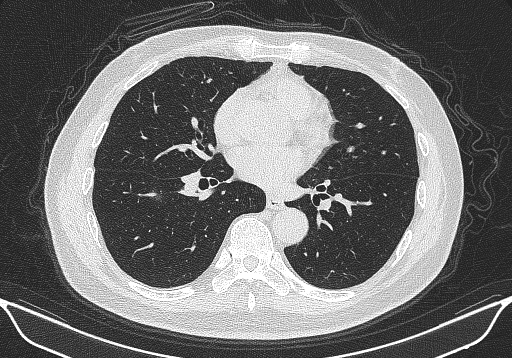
CT of the chest, series of 6 axial images, cranial to caudal, lung window (level -500, width 1400 HU).
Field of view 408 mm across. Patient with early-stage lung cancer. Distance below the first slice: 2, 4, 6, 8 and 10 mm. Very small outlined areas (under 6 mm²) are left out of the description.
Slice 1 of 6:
There is a nodule within the right lung, with aerated lung around it, measuring about 19 by 17 mm on this slice.
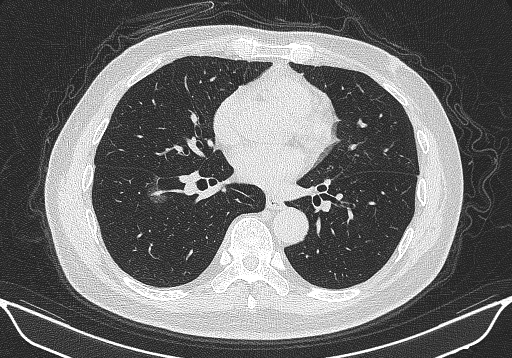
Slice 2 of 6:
At this level it is about 23 x 19 mm.
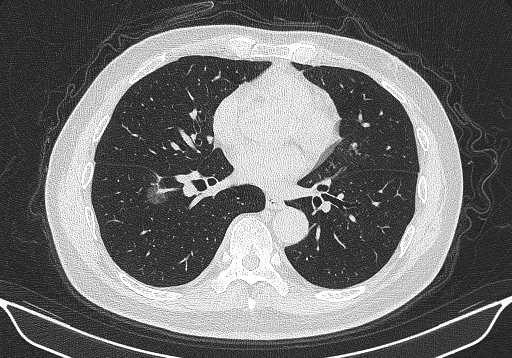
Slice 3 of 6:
At this level it is about 26 by 23 mm.
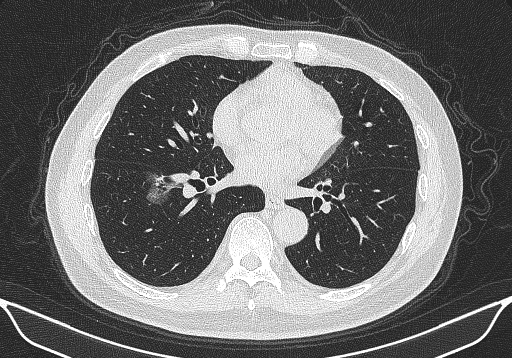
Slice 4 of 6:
It measures about 26 by 25 mm on this slice.
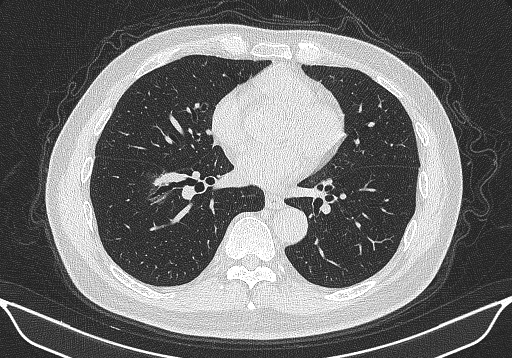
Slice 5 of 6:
At this level it is about 27 x 21 mm.
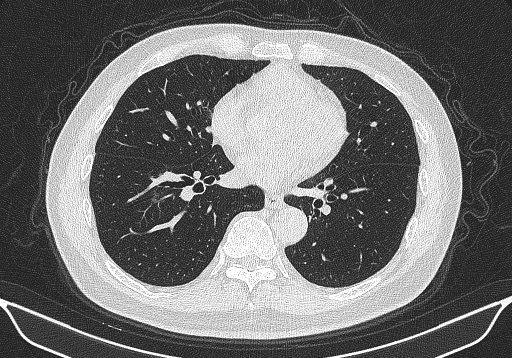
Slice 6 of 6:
At this level it is about 27 by 19 mm.
Summary: The nodule measures 26 by 25 mm at its widest and spans 16 mm craniocaudally. In keeping with the known early-stage lung cancer.